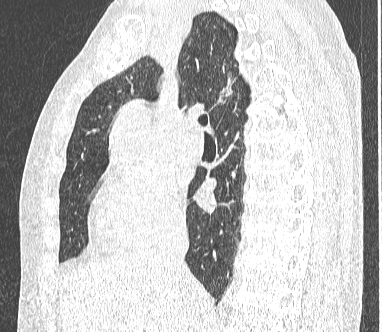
Thoracic CT, sagittal reformatted image through the right lung, lung window.
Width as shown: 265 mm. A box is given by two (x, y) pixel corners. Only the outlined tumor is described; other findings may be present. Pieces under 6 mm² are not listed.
The outlined tumor is cut in two separate parts on this plane. The tumor lies within the right lung. Part 1 measures about 9 by 8 mm. Part 2 measures about 9 x 7 mm. Only the margin of the tumor lies in this plane. Part 1. Location on the image: (222, 87)-(232, 97). Part 2. It lies within (226, 71)-(235, 81).